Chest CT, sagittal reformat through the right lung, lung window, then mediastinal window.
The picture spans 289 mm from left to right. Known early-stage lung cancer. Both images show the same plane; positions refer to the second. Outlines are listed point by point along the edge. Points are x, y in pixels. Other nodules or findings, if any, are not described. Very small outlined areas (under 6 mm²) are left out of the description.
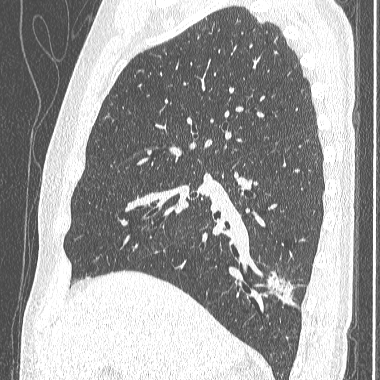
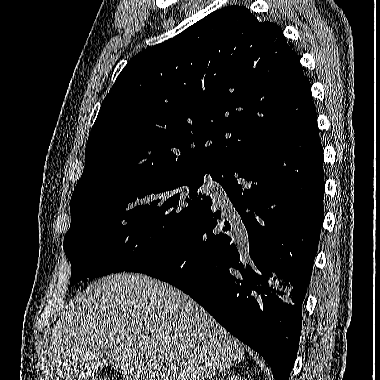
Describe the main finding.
Nodule within the lower right lung, with aerated lung around it, posteriorly, about 24 by 19 mm in this plane. This is the known early-stage lung cancer.
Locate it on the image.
Its edge follows 271,272 280,272 282,278 285,280 287,279 289,280 292,286 292,289 290,291 290,296 277,296 274,293 271,293 270,291 267,290 267,278 271,274.